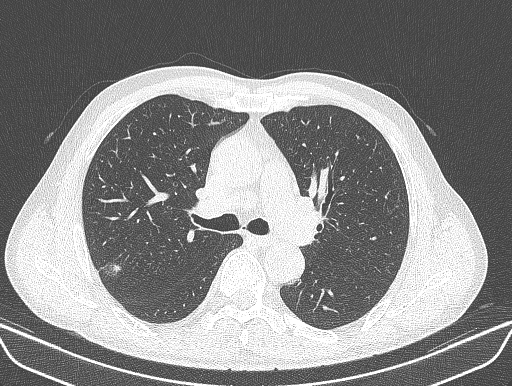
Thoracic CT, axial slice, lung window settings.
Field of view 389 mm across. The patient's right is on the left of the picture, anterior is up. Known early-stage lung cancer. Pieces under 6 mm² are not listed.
Description: A nodule is seen in the right lung, surrounded by aerated lung, posteriorly; it measures about 1.5 x 1.3 cm here.
Conclusion: This is the known early-stage lung cancer.